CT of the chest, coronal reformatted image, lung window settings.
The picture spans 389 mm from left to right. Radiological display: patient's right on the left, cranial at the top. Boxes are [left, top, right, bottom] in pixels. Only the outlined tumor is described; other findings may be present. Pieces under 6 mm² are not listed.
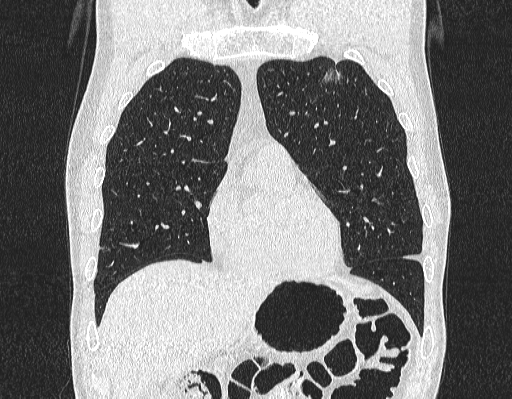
Nodule within the upper left lung, with aerated lung around it, about 1.7 x 1.4 cm in this plane. This plane passes near the tumor's edge. It lies within [322, 66, 339, 85].